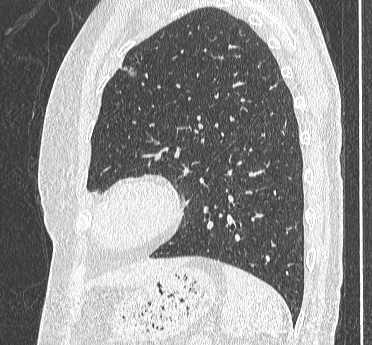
Thoracic CT, sagittal reformat of the left lung, lung window settings.
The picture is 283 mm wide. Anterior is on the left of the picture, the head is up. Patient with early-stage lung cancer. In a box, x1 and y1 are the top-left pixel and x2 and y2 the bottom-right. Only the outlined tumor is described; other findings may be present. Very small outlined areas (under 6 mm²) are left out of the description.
- Findings: There is a nodule within the upper left lung, toward the front, measuring about 17 x 12 mm on this plane.
- Position: Its bounding box is x1=121 y1=63 x2=138 y2=79.
- Impression: This is the known early-stage lung cancer.